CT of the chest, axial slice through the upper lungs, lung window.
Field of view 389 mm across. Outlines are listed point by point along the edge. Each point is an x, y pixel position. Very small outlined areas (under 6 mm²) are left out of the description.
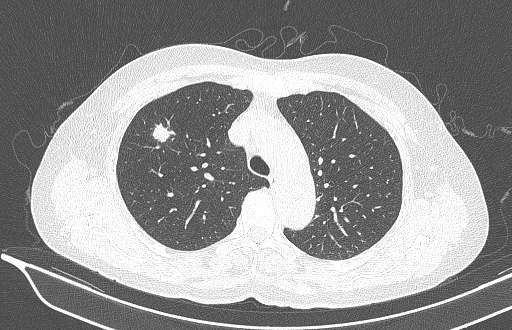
This slice shows a solid nodule in the upper right lung, surrounded by aerated lung, anteriorly, about 16 by 14 mm. Its edge follows (156, 124) (158, 125) (163, 124) (170, 129) (169, 133) (170, 139) (168, 138) (167, 140) (161, 142) (158, 139) (156, 140) (154, 138) (153, 128). Suspicious for primary lung cancer.